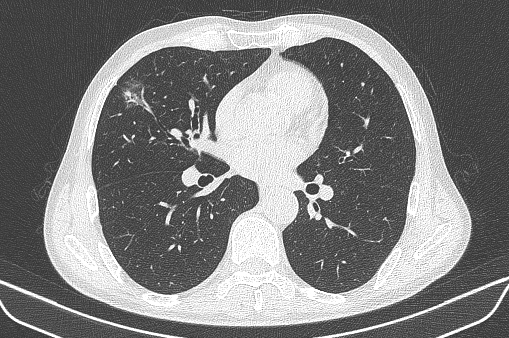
CT of the chest, axial image at the level of the middle lung zones, lung window (level -600, width 1500 HU).
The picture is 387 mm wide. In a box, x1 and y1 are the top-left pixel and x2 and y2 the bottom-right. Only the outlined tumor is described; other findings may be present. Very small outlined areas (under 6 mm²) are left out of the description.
This slice shows a nodule in the mid right lung, surrounded by aerated lung, anteriorly, about 2.3 x 1.8 cm. Its bounding box is x1=122 y1=80 x2=143 y2=109. Primary lung cancer should be considered.